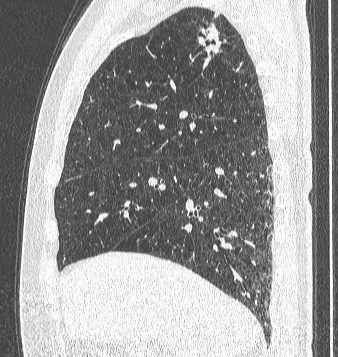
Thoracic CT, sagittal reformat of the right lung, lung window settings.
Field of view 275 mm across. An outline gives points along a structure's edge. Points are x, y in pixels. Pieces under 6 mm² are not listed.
A solid nodule is seen within the upper right lung, with aerated lung around it; it measures about 2.7 x 2.2 cm here. Its edge follows 217,23 220,25 220,27 218,28 218,35 224,41 224,45 219,48 218,52 214,53 205,52 203,47 201,46 201,44 198,42 198,39 201,35 201,31 203,30 203,27 214,26. Suspicious for primary lung cancer.